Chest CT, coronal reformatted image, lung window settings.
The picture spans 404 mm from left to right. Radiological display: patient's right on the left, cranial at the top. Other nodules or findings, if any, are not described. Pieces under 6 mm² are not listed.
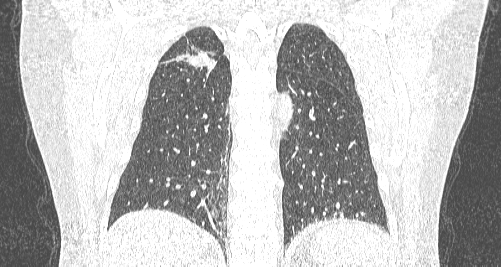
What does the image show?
A solid lesion is seen in the upper right lung; it measures about 2.9 x 2.0 cm here. Suspicious for primary lung cancer.